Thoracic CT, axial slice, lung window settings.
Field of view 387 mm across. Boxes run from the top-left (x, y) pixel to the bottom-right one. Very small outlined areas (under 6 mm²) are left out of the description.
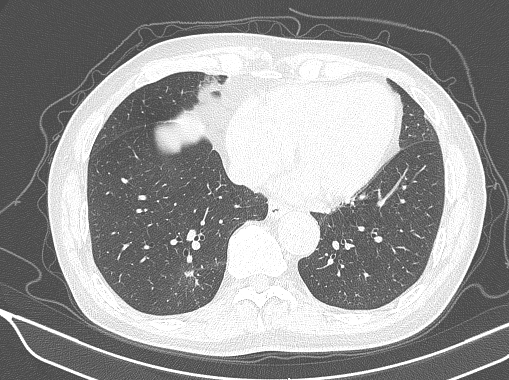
Nodule in the lower right lung, surrounded by aerated lung, posteriorly, about 8 by 7 mm in this plane. This slice lies near the upper end of the tumor. Location on the image: (185, 271) to (193, 280).